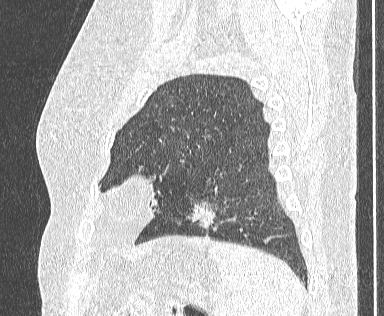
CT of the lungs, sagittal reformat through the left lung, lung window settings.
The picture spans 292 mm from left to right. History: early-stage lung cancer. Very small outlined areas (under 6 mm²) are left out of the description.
FINDINGS: There is a solid nodule within the lower left lung, with aerated lung around it, toward the front, measuring about 23 x 18 mm on this plane.
Impression: This is the known early-stage lung cancer.